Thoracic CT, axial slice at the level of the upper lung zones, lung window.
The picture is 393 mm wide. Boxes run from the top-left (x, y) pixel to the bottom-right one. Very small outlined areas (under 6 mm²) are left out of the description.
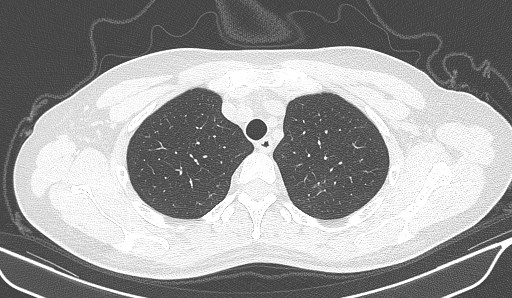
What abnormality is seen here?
This slice shows a nodule in the upper left lung, surrounded by aerated lung, toward the back, about 11 by 8 mm. The tumor is larger on the slices above.
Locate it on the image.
It lies within (313, 181) to (325, 193).